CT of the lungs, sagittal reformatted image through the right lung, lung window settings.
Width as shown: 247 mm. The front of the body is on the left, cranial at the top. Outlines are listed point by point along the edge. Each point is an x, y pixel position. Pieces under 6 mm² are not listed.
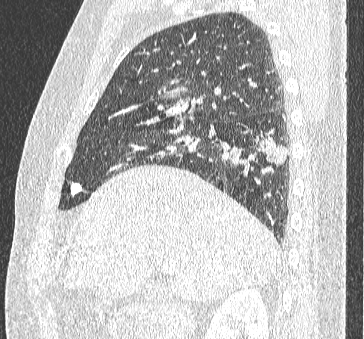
FINDINGS: There is a solid lesion in the right lung, posteriorly, measuring about 23 by 20 mm on this plane. Its outline runs through 272,137 274,137 276,139 276,142 280,145 286,146 287,154 284,157 285,163 283,166 279,166 274,170 269,170 267,169 268,161 260,150 260,143 263,140 269,140.
Impression: Primary lung cancer should be considered.